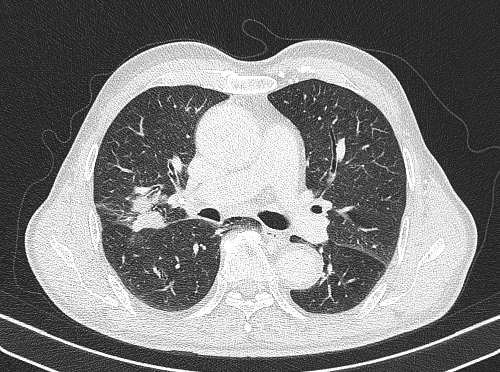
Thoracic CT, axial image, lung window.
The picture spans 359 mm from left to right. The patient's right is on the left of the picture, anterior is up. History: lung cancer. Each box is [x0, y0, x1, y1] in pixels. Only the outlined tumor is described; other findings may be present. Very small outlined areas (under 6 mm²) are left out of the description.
Findings: This slice shows a solid mass in the mid right lung, about 47 by 37 mm. Its bounding box is [129, 183, 182, 238].
Impression: In keeping with the known lung cancer.